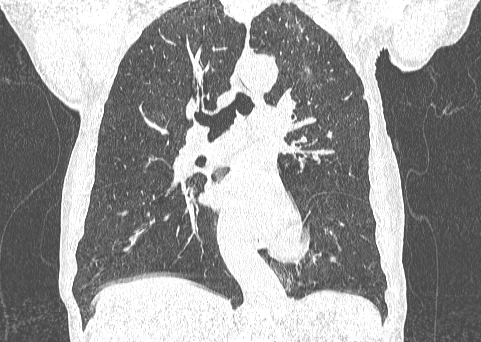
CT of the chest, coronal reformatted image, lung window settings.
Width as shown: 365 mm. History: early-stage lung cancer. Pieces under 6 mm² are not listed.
Description: A nodule is seen within the upper left lung, with aerated lung around it; it measures about 19 x 9 mm here.
IMPRESSION: In keeping with the known early-stage lung cancer.